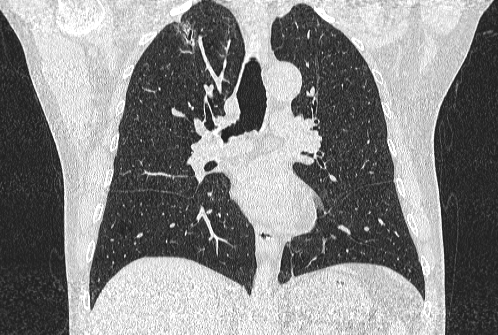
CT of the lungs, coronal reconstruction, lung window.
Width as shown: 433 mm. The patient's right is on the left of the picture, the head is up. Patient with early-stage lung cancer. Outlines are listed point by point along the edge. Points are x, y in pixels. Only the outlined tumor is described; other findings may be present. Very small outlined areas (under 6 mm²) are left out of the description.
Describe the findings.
A nodule is seen in the upper right lung; it measures about 3.3 x 2.0 cm here. In keeping with the known early-stage lung cancer.
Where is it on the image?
Its outline runs through 185,16 191,16 192,17 191,23 195,28 195,39 197,41 196,51 187,50 185,48 185,46 182,44 181,36 178,35 177,32 173,31 173,26 175,26 176,23 178,23.